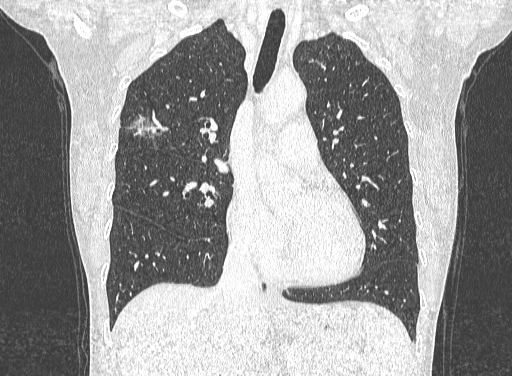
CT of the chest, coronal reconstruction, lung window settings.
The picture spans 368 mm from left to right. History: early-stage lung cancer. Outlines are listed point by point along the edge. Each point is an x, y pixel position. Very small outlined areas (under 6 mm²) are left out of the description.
- Findings: This plane shows a nodule in the right lung, surrounded by aerated lung, about 25 by 20 mm.
- Position: Its edge follows (140, 115) (148, 115) (153, 123) (156, 124) (156, 127) (162, 129) (162, 134) (161, 135) (153, 134) (152, 137) (154, 139) (152, 140) (145, 140) (144, 138) (143, 140) (140, 140) (137, 135) (134, 135) (130, 130) (129, 125) (132, 123) (135, 118) (138, 118).
- Impression: In keeping with the known early-stage lung cancer.